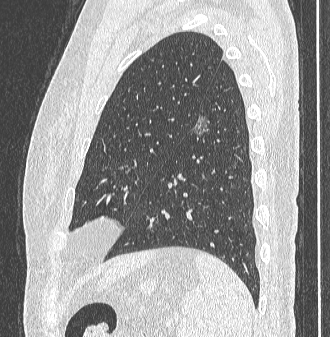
CT of the lungs, sagittal reformatted image of the left lung, lung window.
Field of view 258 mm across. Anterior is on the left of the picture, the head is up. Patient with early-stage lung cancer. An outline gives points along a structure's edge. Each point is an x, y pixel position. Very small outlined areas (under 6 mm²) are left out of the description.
On this image: Nodule in the mid left lung, surrounded by aerated lung, about 1.9 x 1.2 cm in this plane. Its outline runs through 199,114 205,114 206,116 208,116 208,129 206,130 205,134 203,136 196,136 196,134 193,131 193,126 194,124 197,123 197,117.
Impression: In keeping with the known early-stage lung cancer.